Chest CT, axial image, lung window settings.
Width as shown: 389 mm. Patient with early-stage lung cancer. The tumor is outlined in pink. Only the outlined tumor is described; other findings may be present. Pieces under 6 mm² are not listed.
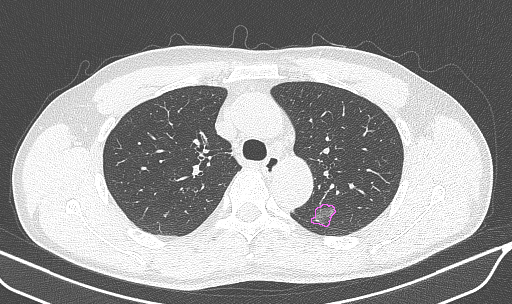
Findings: There is a ground-glass nodule in the left lung, surrounded by aerated lung, toward the back, measuring about 20 x 15 mm on this slice.
Impression: In keeping with the known early-stage lung cancer.